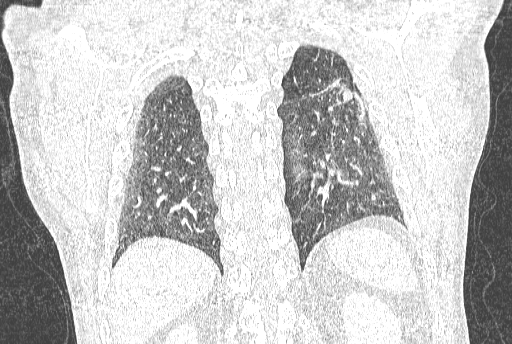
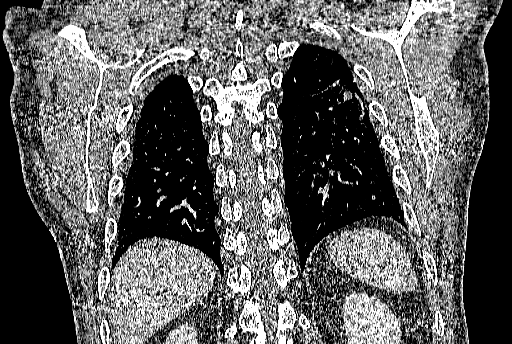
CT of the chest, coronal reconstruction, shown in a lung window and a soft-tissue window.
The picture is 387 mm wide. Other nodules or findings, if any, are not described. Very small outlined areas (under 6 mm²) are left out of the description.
There is a lesion within the left lung, measuring about 28 by 17 mm on this plane. Primary lung cancer should be considered.